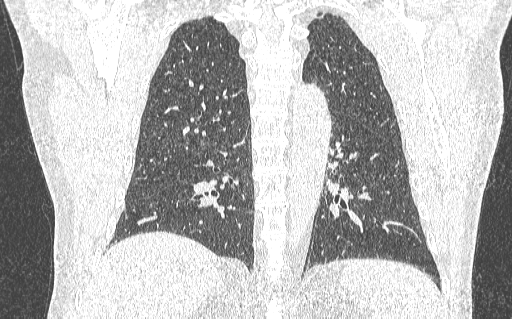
Thoracic CT, coronal reformat, lung window (level -650, width 1500 HU).
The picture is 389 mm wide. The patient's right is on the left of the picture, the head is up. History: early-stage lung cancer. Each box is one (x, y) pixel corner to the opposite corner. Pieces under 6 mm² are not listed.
{"findings": "A nodule is seen in the left lung; it measures about 9 by 6 mm here. This plane passes near the tumor's edge.", "position": "Its bounding box is (326, 180) to (332, 191)."}